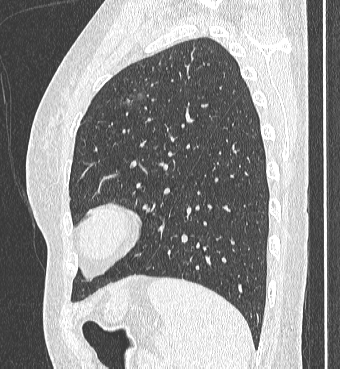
CT of the lungs, sagittal reconstruction through the left lung, lung window (level -600, width 1500 HU).
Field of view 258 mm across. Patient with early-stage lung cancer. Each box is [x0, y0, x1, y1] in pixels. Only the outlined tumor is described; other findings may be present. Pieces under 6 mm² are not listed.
Two separate areas of tumor are outlined on this plane. The tumor lies within the left lung, with aerated lung around it. Part 1 measures about 10 by 8 mm. Part 2 measures about 6 x 4 mm. This plane passes near the tumor's edge. Part 1. Position: [123, 95, 131, 106]. Part 2. Location on the image: [138, 91, 142, 98].